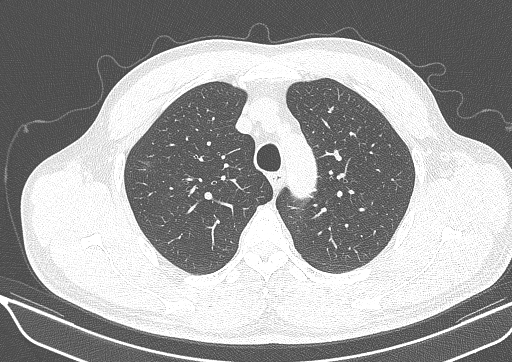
Chest CT, transverse slice through the upper lungs, lung window.
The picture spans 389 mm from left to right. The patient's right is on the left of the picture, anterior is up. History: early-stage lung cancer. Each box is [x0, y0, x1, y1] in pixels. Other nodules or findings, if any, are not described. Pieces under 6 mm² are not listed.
- Findings: This slice shows a ground-glass nodule within the upper right lung, with aerated lung around it, about 15 by 11 mm.
- Position: It lies within [137, 160, 153, 173].
- Impression: In keeping with the known early-stage lung cancer.